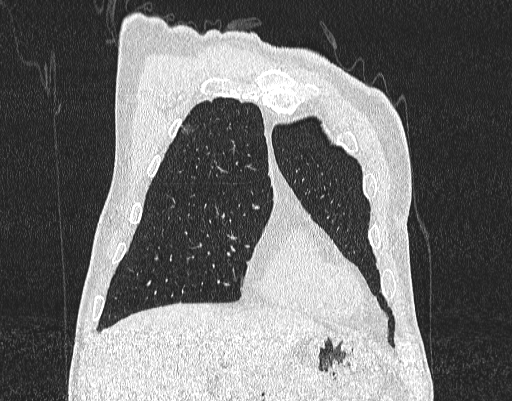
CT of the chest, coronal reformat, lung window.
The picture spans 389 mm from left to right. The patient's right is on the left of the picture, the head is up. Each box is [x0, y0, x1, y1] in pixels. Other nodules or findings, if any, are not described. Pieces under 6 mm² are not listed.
Nodule in the right lung, about 11 x 9 mm in this plane. Location on the image: [183, 122, 191, 133]. Suspicious for primary lung cancer.